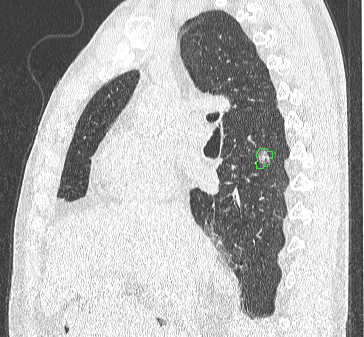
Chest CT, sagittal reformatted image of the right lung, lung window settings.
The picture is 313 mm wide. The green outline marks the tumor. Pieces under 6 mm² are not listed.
On this image: This plane shows a nodule within the mid right lung, posteriorly, about 1.8 x 1.4 cm.
Impression: Suspicious for primary lung cancer.